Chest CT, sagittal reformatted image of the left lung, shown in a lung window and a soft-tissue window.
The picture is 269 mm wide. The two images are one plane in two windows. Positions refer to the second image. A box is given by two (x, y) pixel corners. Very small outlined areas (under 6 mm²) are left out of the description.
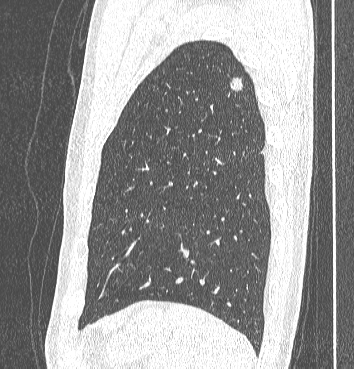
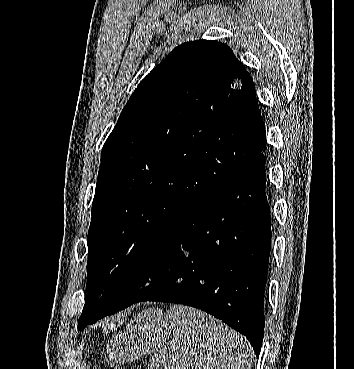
- Findings: There is a solid nodule in the upper left lung, surrounded by aerated lung, toward the back, measuring about 14 by 10 mm on this plane.
- Position: It lies within (230, 75)-(243, 91).
- Impression: Primary lung cancer should be considered.